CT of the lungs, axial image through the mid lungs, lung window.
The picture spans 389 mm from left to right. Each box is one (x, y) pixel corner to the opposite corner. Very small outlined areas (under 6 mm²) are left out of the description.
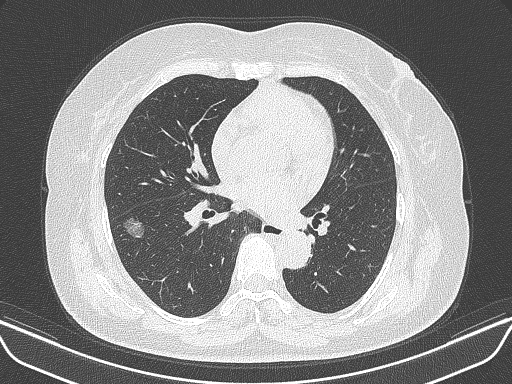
FINDINGS: A nodule is seen within the mid right lung, with aerated lung around it; it measures about 18 by 14 mm here. Position: (123, 218) to (143, 237).
Impression: Primary lung cancer should be considered.